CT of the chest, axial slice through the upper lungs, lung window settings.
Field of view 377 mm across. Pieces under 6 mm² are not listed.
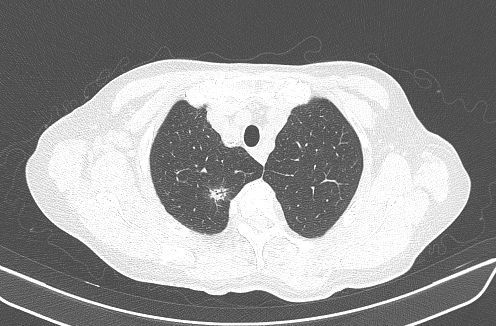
- Findings: Nodule in the upper right lung, about 20 x 16 mm in this plane.
- Impression: Suspicious for primary lung cancer.